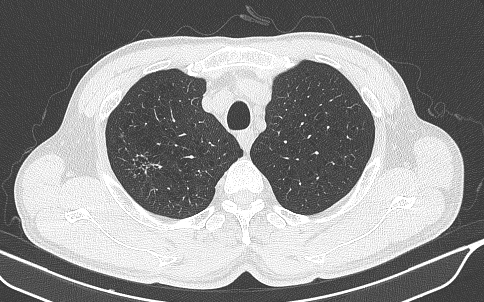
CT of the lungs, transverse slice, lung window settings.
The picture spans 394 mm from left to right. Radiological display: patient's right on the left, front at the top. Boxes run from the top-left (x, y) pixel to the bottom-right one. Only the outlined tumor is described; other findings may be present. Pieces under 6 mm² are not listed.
Description: This slice shows a lesion within the upper right lung, with aerated lung around it, about 22 by 18 mm. It lies within (134, 152) to (158, 176).
Summary: Suspicious for primary lung cancer.